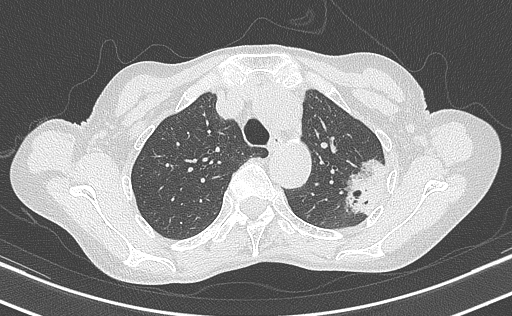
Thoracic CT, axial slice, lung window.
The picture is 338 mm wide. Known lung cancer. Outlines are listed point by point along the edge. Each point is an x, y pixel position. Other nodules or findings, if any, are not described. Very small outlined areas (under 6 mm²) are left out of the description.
Description: This slice shows a solid mass within the upper left lung, about 3.8 x 2.7 cm. Outline: 368,159 375,160 381,164 386,171 386,179 384,182 385,191 379,206 366,215 361,211 356,213 348,206 346,200 346,193 348,186 348,177 363,162.
IMPRESSION: This is the known lung cancer.